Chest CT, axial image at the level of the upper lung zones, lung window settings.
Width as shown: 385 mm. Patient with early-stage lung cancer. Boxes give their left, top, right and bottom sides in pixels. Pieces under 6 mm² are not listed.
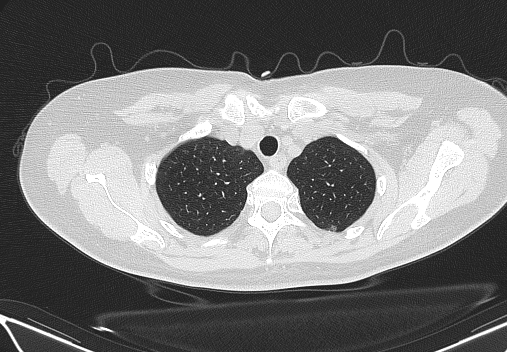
- Findings: There is a nodule in the upper left lung, measuring about 5 x 5 mm on this slice. The tumor is larger on the slices below.
- Position: It lies within left=331, top=227, right=336, bottom=232.